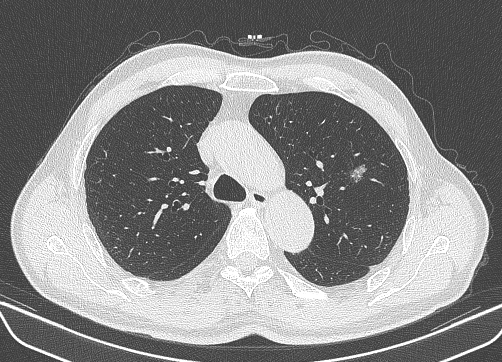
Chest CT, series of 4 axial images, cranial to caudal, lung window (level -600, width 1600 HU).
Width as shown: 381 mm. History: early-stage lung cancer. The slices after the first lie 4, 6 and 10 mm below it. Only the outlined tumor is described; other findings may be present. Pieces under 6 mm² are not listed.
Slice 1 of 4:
This slice shows a nodule in the upper left lung, surrounded by aerated lung, about 17 x 12 mm.
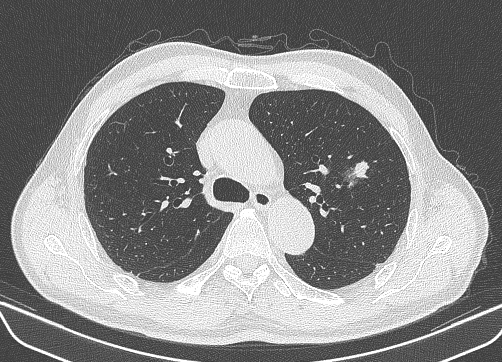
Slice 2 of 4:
This slice shows a nodule in the left lung, surrounded by aerated lung, about 24 by 16 mm.
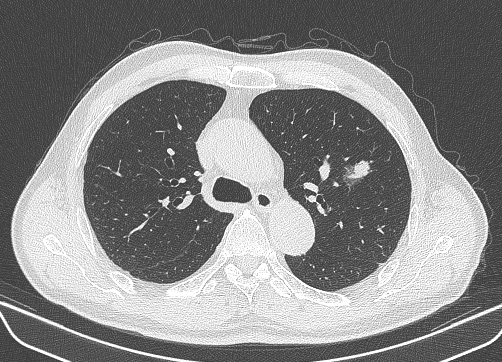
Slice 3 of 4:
The nodule measures about 2.4 x 1.9 cm here.
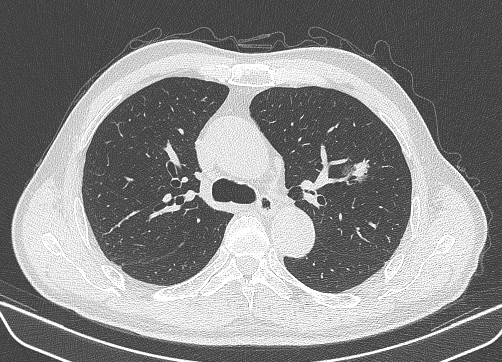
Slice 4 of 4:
The nodule measures about 2.1 x 1.8 cm here.
Summary: The nodule measures 2.4 x 1.9 cm at its widest and spans 17 mm craniocaudally. This is the known early-stage lung cancer.